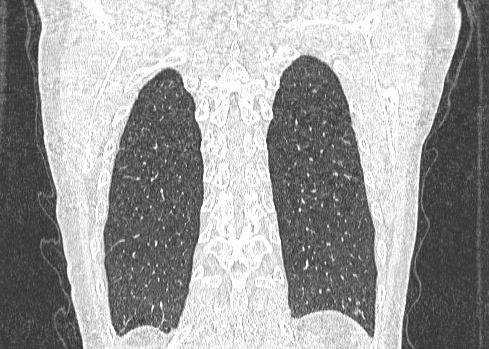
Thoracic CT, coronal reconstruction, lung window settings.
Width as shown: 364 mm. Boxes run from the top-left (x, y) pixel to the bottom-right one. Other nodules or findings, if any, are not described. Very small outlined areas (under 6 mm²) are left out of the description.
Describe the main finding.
The outlined tumor is cut in two separate parts on this plane. The tumor lies in the mid left lung, surrounded by aerated lung. Part 1 measures about 6 by 5 mm. Part 2 measures about 6 by 5 mm. Suspicious for primary lung cancer.
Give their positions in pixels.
Part 1. Location on the image: (333, 172) to (338, 178). Part 2. Location on the image: (338, 159) to (343, 166).